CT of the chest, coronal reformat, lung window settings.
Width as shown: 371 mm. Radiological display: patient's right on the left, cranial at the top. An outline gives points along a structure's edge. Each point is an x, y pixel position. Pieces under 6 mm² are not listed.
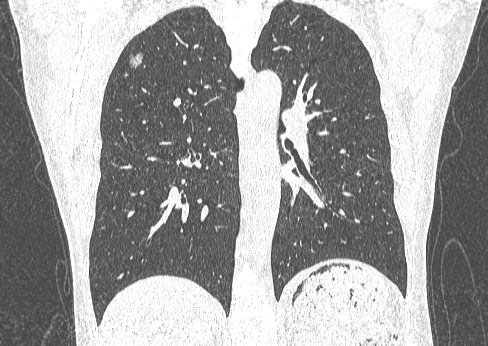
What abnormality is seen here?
There is a nodule in the upper right lung, surrounded by aerated lung, measuring about 15 by 12 mm on this plane. Concerning for primary lung cancer.
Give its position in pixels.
Outline: 133,51 135,54 137,53 137,51 139,51 140,53 142,51 143,53 142,62 139,64 139,66 129,65 129,55 131,55.